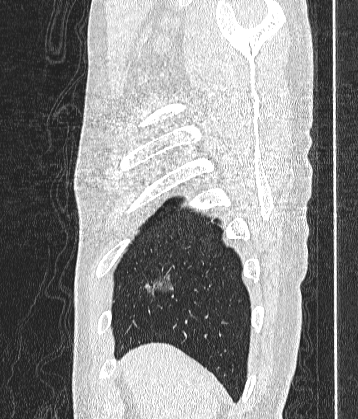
CT of the chest, sagittal reformat of the right lung, lung window (level -500, width 1400 HU).
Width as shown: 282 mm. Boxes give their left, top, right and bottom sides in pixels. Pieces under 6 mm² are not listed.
FINDINGS: This plane shows a nodule within the lower right lung, with aerated lung around it, about 23 x 16 mm. It lies within left=145, top=273, right=172, bottom=292.
IMPRESSION: Suspicious for primary lung cancer.